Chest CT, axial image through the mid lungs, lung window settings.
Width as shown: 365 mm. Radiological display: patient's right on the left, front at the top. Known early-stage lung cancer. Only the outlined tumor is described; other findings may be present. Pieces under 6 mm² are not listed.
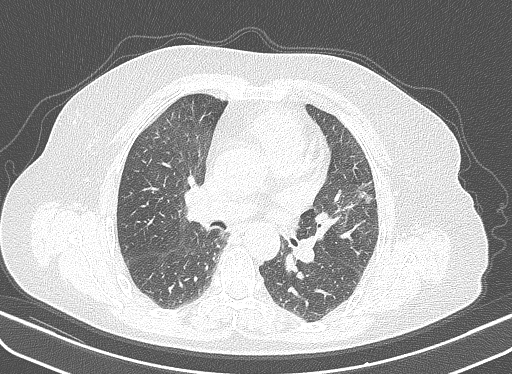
On this image: There is a nodule in the mid left lung, surrounded by aerated lung, measuring about 16 x 12 mm on this slice. This slice lies near the upper end of the tumor.